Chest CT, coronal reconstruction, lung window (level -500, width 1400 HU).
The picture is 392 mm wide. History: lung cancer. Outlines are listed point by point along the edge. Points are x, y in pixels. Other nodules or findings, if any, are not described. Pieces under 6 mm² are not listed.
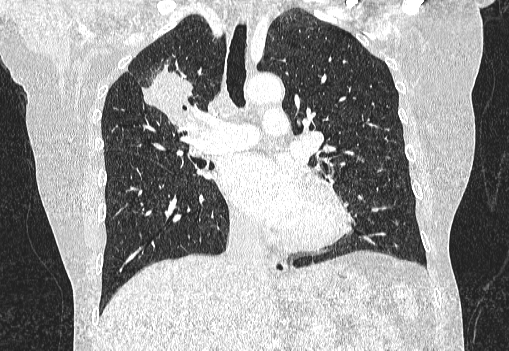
{"findings": "Solid mass within the upper right lung, about 43 x 40 mm in this plane.", "position": "Its edge follows (162, 69) (174, 70) (177, 75) (183, 75) (191, 84) (190, 89) (187, 91) (187, 102) (180, 105) (184, 112) (184, 117) (180, 121) (172, 120) (169, 116) (164, 115) (161, 109) (157, 109) (153, 104) (149, 106) (147, 101) (143, 99) (142, 88) (150, 84) (152, 77).", "impression": "In keeping with the known lung cancer."}